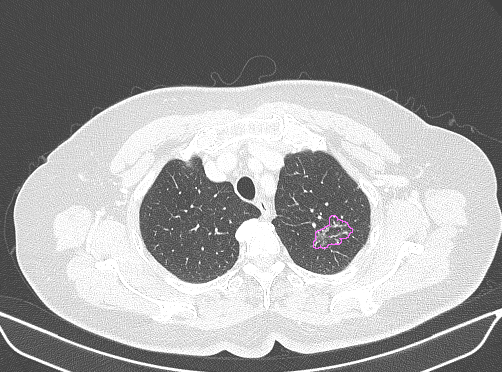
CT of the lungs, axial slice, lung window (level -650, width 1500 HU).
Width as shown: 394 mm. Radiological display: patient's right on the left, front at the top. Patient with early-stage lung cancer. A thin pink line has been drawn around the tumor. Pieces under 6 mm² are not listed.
Mass within the upper left lung, with aerated lung around it, about 33 by 22 mm in this plane. In keeping with the known early-stage lung cancer.